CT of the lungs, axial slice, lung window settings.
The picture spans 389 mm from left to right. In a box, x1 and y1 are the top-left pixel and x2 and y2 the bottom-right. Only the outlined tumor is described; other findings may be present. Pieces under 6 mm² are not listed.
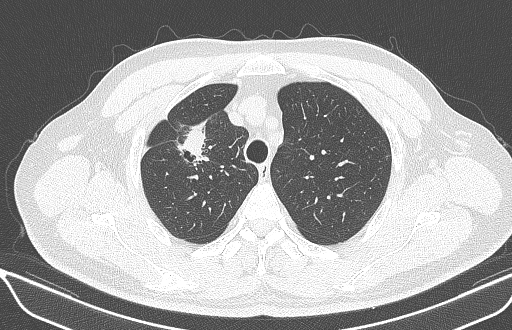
- Findings: A mass is seen within the upper right lung, with aerated lung around it; it measures about 35 x 26 mm here.
- Position: x1=174 y1=123 x2=206 y2=165.
- Impression: Concerning for primary lung cancer.